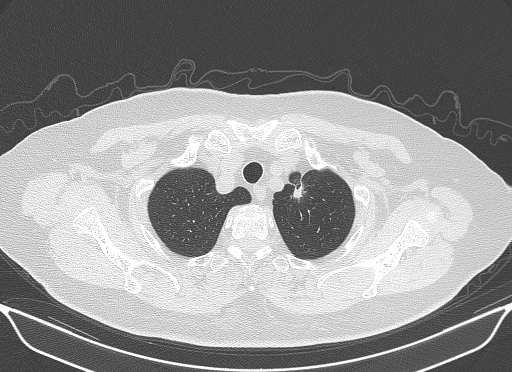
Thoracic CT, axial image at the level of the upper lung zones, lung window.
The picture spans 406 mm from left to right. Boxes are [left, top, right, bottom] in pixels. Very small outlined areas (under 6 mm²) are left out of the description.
Lesion in the upper left lung, surrounded by aerated lung, about 2.4 x 1.8 cm in this plane. Position: [291, 175, 310, 201]. Primary lung cancer should be considered.